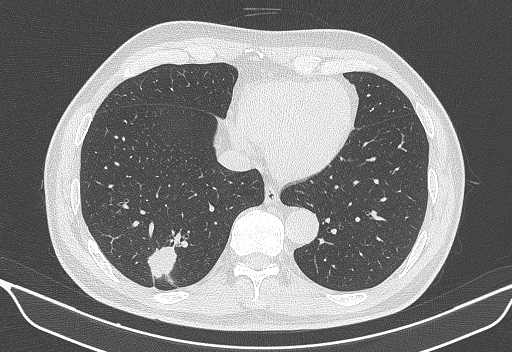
Chest CT, axial image through the lower lungs, lung window.
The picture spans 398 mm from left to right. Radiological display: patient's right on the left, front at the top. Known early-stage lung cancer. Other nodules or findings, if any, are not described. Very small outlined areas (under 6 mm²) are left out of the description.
There is a solid nodule in the lower right lung, surrounded by aerated lung, toward the back, measuring about 27 by 21 mm on this slice. In keeping with the known early-stage lung cancer.